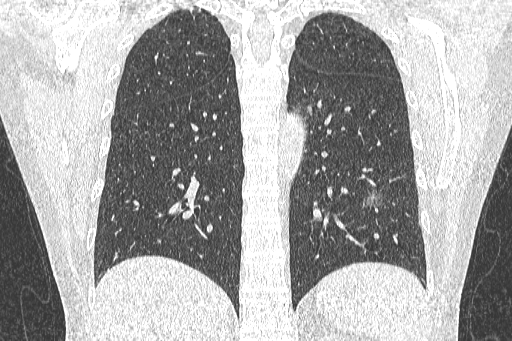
Chest CT, coronal reconstruction, lung window (level -600, width 1500 HU).
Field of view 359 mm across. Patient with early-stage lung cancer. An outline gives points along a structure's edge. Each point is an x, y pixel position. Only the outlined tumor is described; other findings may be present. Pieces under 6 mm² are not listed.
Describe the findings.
There is a lesion within the lower left lung, with aerated lung around it, measuring about 14 x 11 mm on this plane. This plane passes near the tumor's edge.
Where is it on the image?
Its outline runs through 370,193 379,193 382,195 383,197 382,202 379,203 377,206 373,206 372,204 370,207 367,207 365,204 365,197.